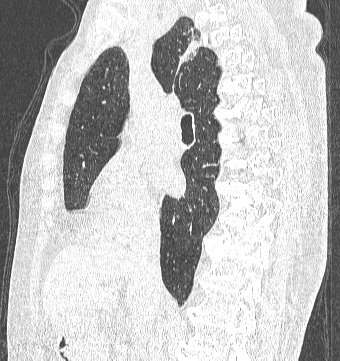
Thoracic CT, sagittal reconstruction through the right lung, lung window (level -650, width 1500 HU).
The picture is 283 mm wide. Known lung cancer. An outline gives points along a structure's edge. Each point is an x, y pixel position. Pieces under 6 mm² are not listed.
There is a mass in the upper right lung, measuring about 3.4 x 1.6 cm on this plane. Its outline runs through (189, 28) (193, 28) (195, 30) (196, 29) (197, 36) (195, 38) (195, 41) (197, 42) (198, 47) (195, 49) (194, 59) (189, 59) (184, 64) (179, 65) (180, 56) (186, 51) (191, 41) (190, 36) (187, 33) (187, 30). This is the known lung cancer.